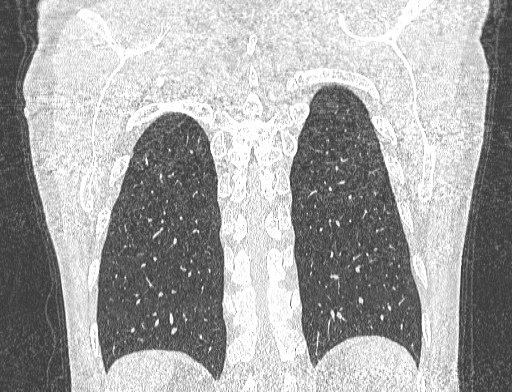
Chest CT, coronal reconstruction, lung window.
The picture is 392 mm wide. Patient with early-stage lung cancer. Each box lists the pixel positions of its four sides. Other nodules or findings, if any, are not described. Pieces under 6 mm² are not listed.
Two separate areas of tumor are outlined on this plane. The tumor lies in the mid right lung, surrounded by aerated lung. Part 1 measures about 12 by 8 mm. Part 2 measures about 8 x 6 mm. Part 1. Position: left=160, top=167, right=170, bottom=178. Part 2. Its bounding box is left=154, top=165, right=160, bottom=173. This is the known early-stage lung cancer.